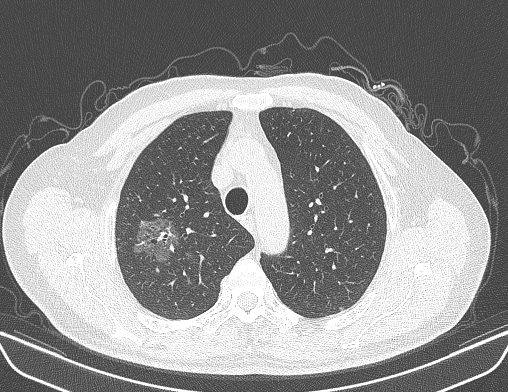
CT of the lungs, transverse slice through the upper lungs, lung window (level -650, width 1500 HU).
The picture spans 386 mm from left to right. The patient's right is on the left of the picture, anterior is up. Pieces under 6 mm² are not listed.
- Findings: There is a mass in the upper right lung, surrounded by aerated lung, measuring about 40 by 39 mm on this slice.
- Impression: Primary lung cancer should be considered.